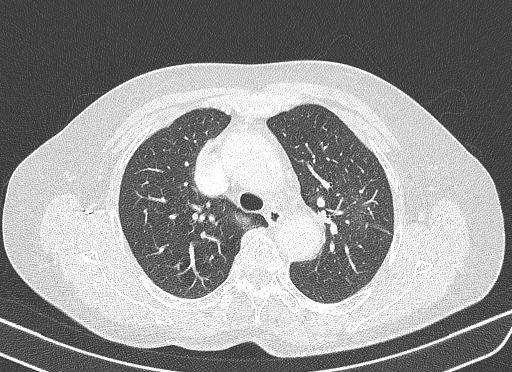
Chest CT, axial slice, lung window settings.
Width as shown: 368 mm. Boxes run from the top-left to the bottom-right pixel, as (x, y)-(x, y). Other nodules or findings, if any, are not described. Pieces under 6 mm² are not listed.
Findings: The outlined tumor is cut in two separate parts on this slice. The tumor lies within the upper left lung, with aerated lung around it. Part 1 measures about 13 x 12 mm. Part 2 measures about 5 by 2 mm. This slice lies near the lower end of the tumor. Part 1. Its bounding box is (354, 204)-(368, 217). Part 2. It lies within (356, 200)-(362, 201).